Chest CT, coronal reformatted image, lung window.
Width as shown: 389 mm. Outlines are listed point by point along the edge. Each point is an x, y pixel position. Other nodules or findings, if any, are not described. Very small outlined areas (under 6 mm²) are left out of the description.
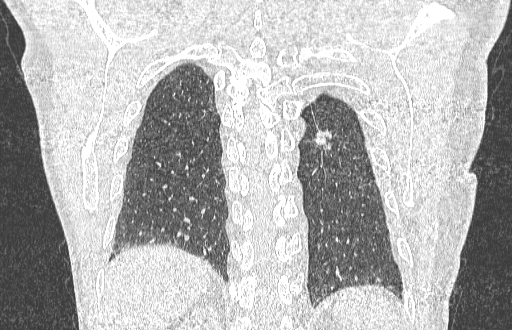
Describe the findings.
There is a solid nodule in the mid left lung, surrounded by aerated lung, measuring about 17 x 13 mm on this plane. Suspicious for primary lung cancer.
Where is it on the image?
Its outline runs through (320, 129) (330, 130) (331, 132) (331, 138) (329, 141) (330, 146) (329, 148) (326, 148) (325, 146) (323, 150) (318, 148) (317, 144) (317, 136).